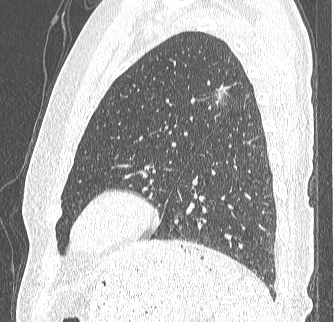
Thoracic CT, sagittal reformat of the left lung, lung window (level -700, width 1500 HU).
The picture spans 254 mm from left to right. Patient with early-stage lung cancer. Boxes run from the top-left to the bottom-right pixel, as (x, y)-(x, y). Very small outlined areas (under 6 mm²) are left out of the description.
There is a nodule in the left lung, surrounded by aerated lung, toward the back, measuring about 24 by 17 mm on this plane. It lies within (209, 86)-(233, 110). In keeping with the known early-stage lung cancer.